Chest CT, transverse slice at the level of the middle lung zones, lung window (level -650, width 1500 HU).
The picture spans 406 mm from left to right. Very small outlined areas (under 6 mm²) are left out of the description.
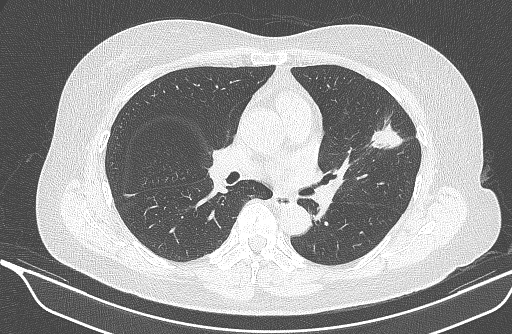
Solid lesion within the mid left lung, with aerated lung around it, about 28 x 24 mm in this plane. Suspicious for primary lung cancer.